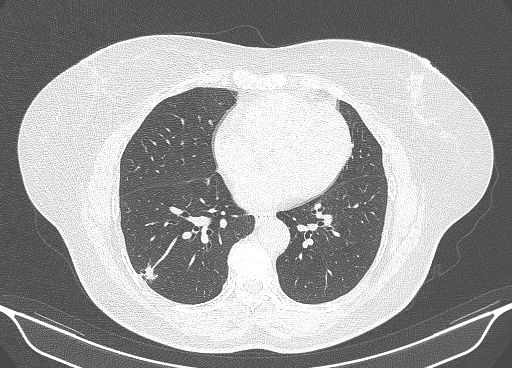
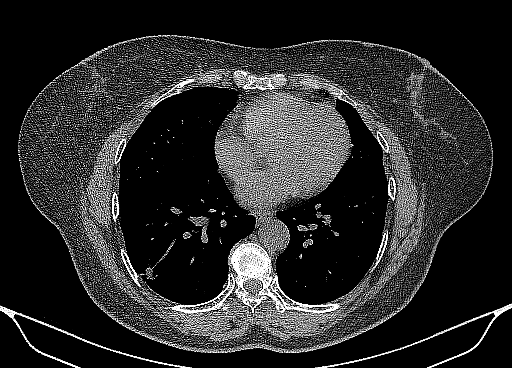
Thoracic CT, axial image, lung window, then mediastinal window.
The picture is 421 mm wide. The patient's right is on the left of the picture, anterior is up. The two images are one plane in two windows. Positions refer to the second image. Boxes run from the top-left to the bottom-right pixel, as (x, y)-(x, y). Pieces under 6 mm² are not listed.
FINDINGS: A nodule is seen within the right lung, with aerated lung around it, posteriorly; it measures about 14 by 11 mm here. Location on the image: (141, 265)-(156, 280).
Summary: Suspicious for primary lung cancer.